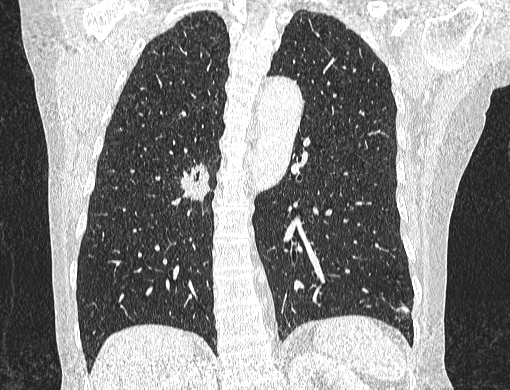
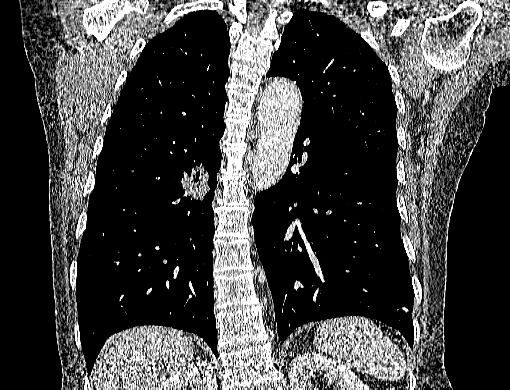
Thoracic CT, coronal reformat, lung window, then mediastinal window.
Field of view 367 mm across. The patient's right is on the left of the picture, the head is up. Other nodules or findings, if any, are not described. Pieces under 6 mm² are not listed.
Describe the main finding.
This plane shows a solid nodule within the mid right lung, with aerated lung around it, about 3.4 x 2.2 cm. Suspicious for primary lung cancer.
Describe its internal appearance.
It has a median CT number of about 45 HU.